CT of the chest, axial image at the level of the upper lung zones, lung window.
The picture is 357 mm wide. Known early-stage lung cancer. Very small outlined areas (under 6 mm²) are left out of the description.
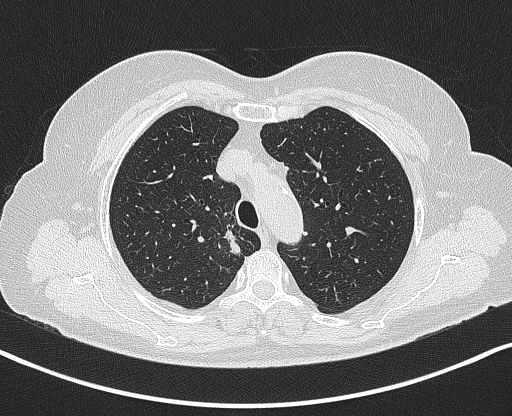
FINDINGS: This slice shows a lesion within the upper right lung, about 1.8 x 1.6 cm.
Conclusion: In keeping with the known early-stage lung cancer.